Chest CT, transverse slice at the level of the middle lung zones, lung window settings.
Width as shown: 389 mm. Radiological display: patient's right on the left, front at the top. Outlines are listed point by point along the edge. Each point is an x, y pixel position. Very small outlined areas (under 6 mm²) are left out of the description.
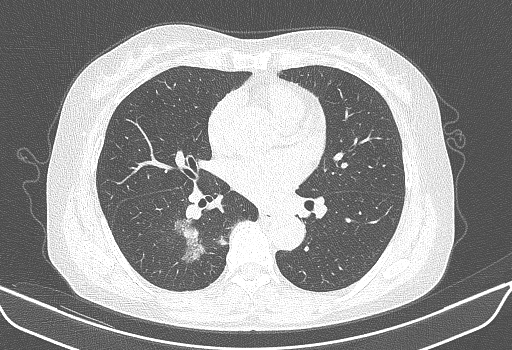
{"findings": "A mass is seen within the mid right lung, toward the back; it measures about 37 by 27 mm here.", "position": "(182, 219) (196, 223) (196, 226) (190, 228) (197, 229) (202, 238) (201, 246) (206, 250) (200, 263) (189, 259) (185, 261) (176, 254) (173, 246) (170, 247) (169, 239) (172, 235) (170, 232) (177, 232) (172, 226).", "impression": "Primary lung cancer should be considered."}